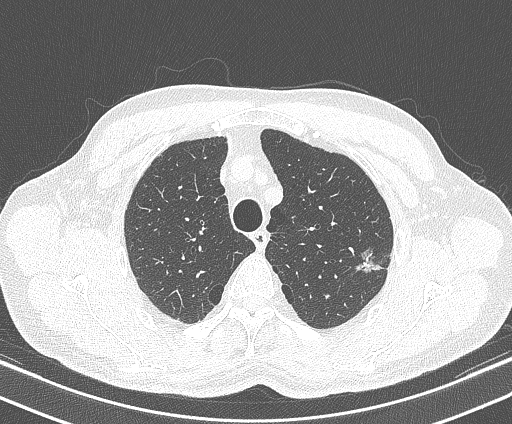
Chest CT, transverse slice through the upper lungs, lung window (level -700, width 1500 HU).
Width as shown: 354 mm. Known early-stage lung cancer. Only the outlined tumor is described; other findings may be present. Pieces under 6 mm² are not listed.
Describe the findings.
Nodule within the upper left lung, with aerated lung around it, about 1.9 x 1.7 cm in this plane. In keeping with the known early-stage lung cancer.